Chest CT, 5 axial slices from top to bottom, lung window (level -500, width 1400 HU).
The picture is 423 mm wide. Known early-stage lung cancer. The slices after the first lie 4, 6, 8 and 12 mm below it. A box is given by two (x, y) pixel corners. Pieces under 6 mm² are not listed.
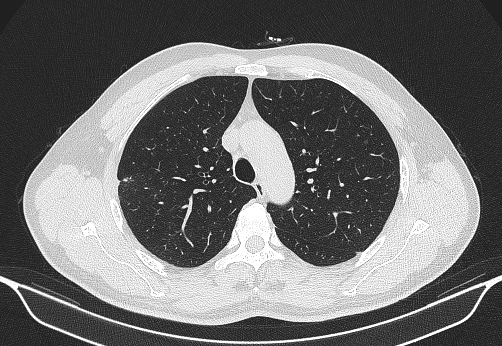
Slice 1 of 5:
There is a nodule within the upper right lung, with aerated lung around it, measuring about 10 x 8 mm on this slice. The tumor is larger on the slices below. Position: (121, 176)-(131, 186).
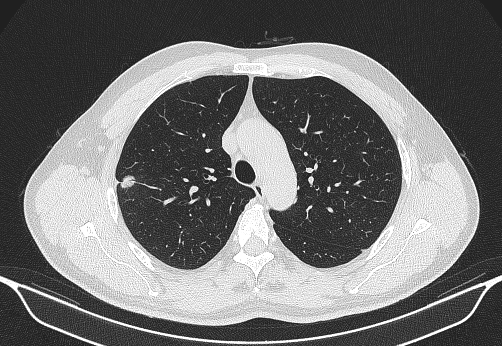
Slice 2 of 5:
The solid nodule measures about 1.6 x 1.2 cm here.
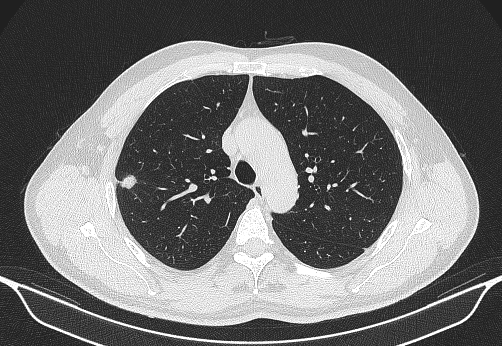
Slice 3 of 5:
At this level it is about 1.6 x 1.2 cm.
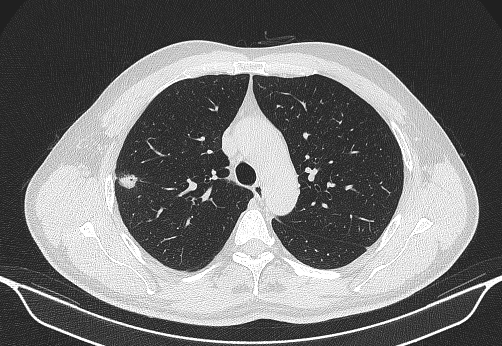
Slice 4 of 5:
There is a solid nodule within the right lung, with aerated lung around it, measuring about 18 x 13 mm on this slice.
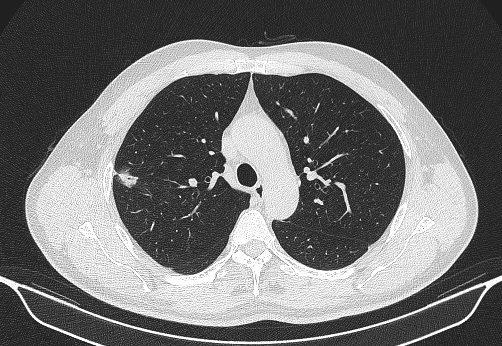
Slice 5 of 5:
At this level it is about 20 x 14 mm.
IMPRESSION: Solid nodule measuring 20 x 14 mm on its widest slice and 19 mm from top to bottom, volume about 2.2 mL. In keeping with the known early-stage lung cancer.